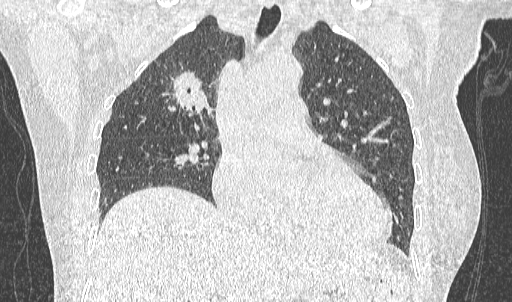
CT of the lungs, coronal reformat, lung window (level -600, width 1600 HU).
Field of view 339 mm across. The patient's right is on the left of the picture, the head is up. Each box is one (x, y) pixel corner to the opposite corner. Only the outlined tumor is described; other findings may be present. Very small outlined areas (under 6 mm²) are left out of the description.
A solid mass is seen within the right lung, with aerated lung around it; it measures about 32 x 24 mm here. Position: (173, 71) to (209, 117). Concerning for primary lung cancer.